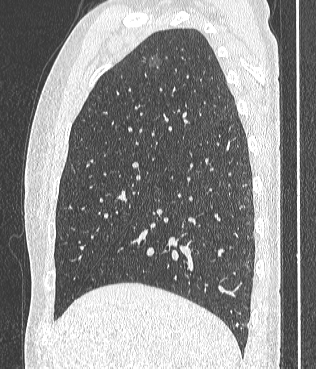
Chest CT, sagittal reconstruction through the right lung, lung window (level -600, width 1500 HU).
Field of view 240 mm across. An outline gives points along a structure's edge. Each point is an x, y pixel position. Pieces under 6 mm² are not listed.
This plane shows a nodule in the upper right lung, surrounded by aerated lung, about 16 by 14 mm. Its outline runs through 156,51 161,51 164,55 163,59 164,63 162,66 150,67 148,57 149,55 154,55. Suspicious for primary lung cancer.